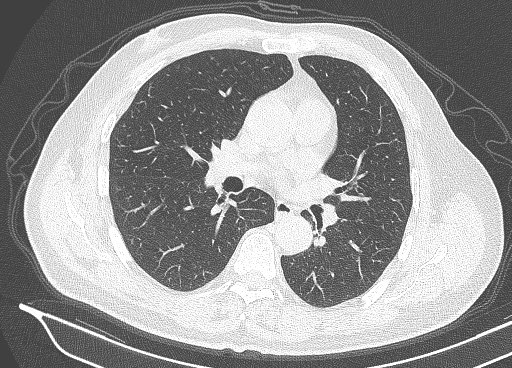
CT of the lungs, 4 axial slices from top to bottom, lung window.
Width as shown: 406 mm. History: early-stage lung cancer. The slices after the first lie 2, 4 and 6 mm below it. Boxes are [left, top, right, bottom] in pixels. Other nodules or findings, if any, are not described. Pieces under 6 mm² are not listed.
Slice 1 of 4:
Nodule within the left lung, with aerated lung around it, posteriorly, about 9 x 7 mm in this plane. Its bounding box is [314, 270, 323, 278].
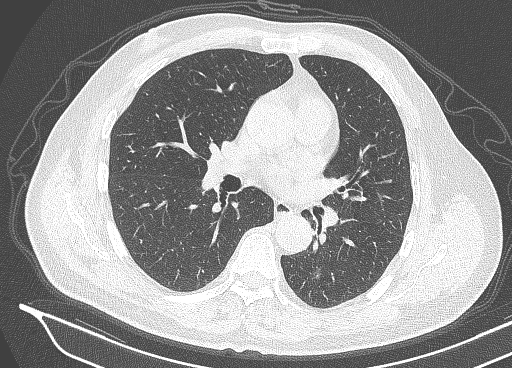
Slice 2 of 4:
The nodule measures about 11 by 9 mm here. It lies within [312, 269, 324, 278].
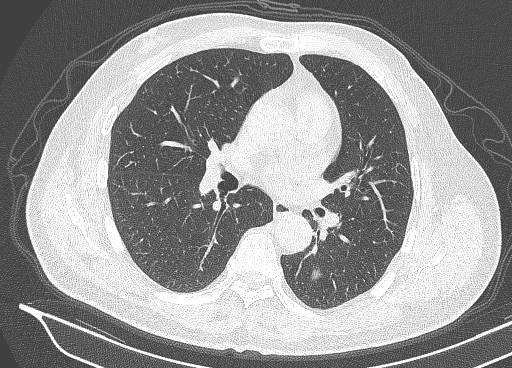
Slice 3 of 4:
It measures about 11 by 11 mm on this slice. Its bounding box is [311, 268, 323, 280].
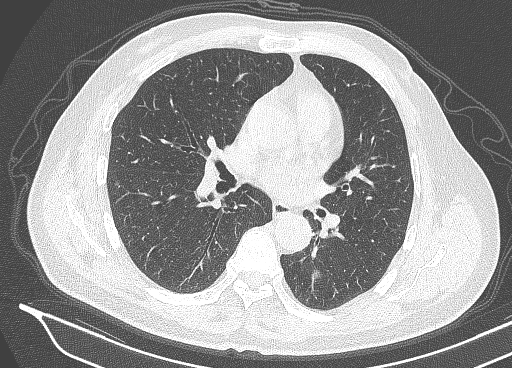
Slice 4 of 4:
At this level it is about 10 by 9 mm. Its bounding box is [311, 269, 321, 280].
Conclusion: Nodule measuring 11 x 11 mm on its widest slice and 10 mm from top to bottom, volume about 0.52 mL. This is the known early-stage lung cancer.